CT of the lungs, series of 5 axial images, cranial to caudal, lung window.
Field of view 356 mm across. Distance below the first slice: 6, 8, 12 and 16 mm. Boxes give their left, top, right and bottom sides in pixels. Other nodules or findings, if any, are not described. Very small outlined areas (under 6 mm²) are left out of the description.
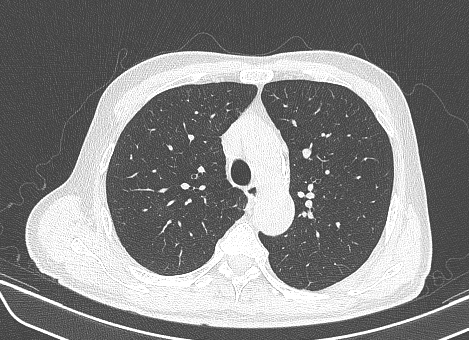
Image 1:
There is a nodule in the right lung, surrounded by aerated lung, measuring about 7 by 7 mm on this slice. The tumor is larger on the slices below. Location on the image: left=157, top=204, right=165, bottom=212.
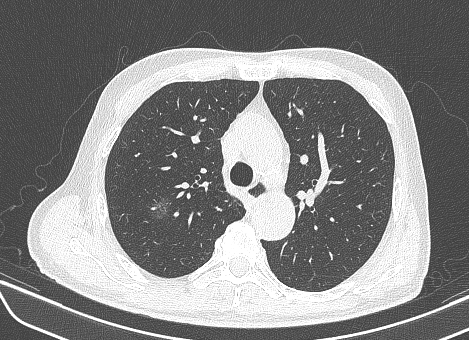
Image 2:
At this level it is about 2.0 x 1.5 cm.
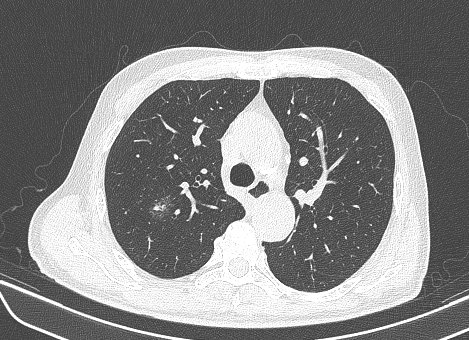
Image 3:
The nodule measures about 2.1 x 1.7 cm here.
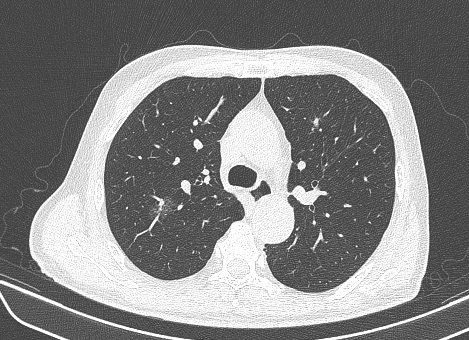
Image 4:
At this level it is about 20 by 15 mm.
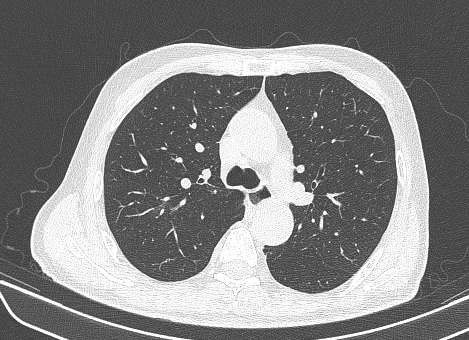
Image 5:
The nodule measures about 1.4 x 1.3 cm here. Location on the image: left=156, top=200, right=171, bottom=216.
Impression: The nodule measures 21 x 17 mm at its widest and spans 19 mm craniocaudally. Suspicious for primary lung cancer.